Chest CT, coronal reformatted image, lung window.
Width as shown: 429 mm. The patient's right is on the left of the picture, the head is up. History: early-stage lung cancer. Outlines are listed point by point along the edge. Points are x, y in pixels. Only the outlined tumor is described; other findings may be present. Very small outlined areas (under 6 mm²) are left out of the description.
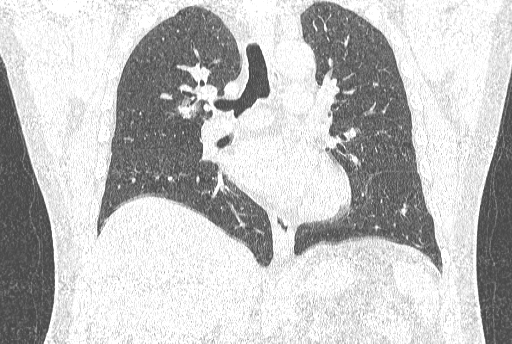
Nodule in the right lung, surrounded by aerated lung, about 24 by 20 mm in this plane. Its edge follows (184, 99) (189, 101) (195, 100) (197, 103) (201, 105) (201, 108) (198, 112) (198, 115) (193, 117) (189, 121) (187, 120) (185, 121) (183, 120) (181, 116) (179, 117) (175, 115) (175, 107). In keeping with the known early-stage lung cancer.